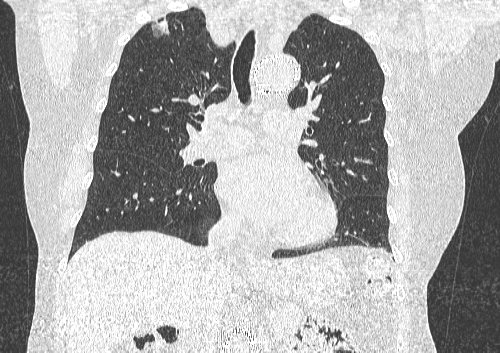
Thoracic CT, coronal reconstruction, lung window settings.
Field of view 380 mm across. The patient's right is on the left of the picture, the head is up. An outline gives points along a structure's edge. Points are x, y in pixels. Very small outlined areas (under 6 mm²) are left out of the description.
Description: A solid nodule is seen in the upper right lung; it measures about 1.7 x 1.5 cm here. Outline: (160, 18) (165, 18) (168, 22) (169, 25) (168, 35) (155, 37) (153, 31) (153, 24) (154, 22) (156, 24).
IMPRESSION: Concerning for primary lung cancer.